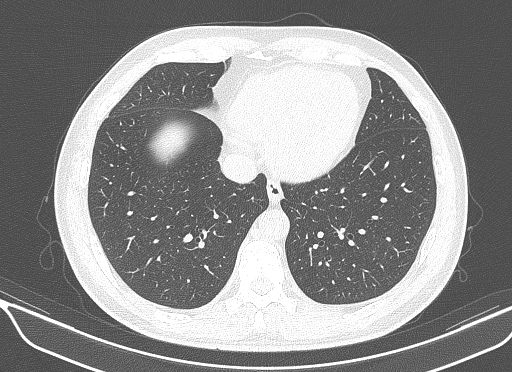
CT of the chest, axial image at the level of the lower lung zones, lung window settings.
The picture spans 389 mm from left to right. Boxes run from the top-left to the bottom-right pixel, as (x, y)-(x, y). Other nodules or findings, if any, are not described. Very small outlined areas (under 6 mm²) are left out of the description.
Findings: There is a nodule in the lower left lung, surrounded by aerated lung, posteriorly, measuring about 12 by 8 mm on this slice. Location on the image: (373, 251)-(387, 259).
Conclusion: Concerning for primary lung cancer.